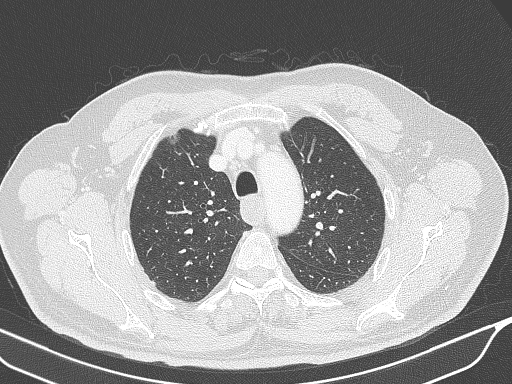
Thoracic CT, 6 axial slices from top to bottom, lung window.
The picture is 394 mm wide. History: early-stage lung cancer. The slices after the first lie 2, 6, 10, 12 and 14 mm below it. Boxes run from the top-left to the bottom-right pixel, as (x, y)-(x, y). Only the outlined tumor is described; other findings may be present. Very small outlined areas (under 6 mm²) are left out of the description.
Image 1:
Nodule within the upper right lung, anteriorly, about 11 by 8 mm in this plane. The tumor is larger on the slices below. Position: (168, 135)-(180, 144).
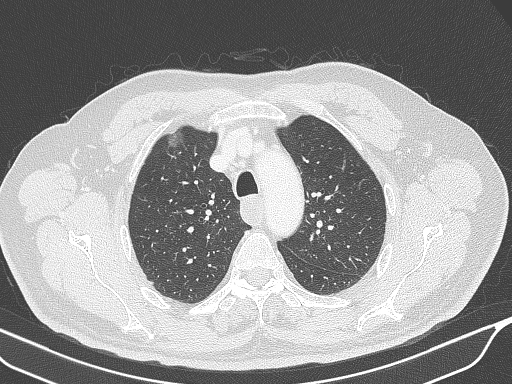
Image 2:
A nodule is seen in the upper right lung, anteriorly; it measures about 15 by 13 mm here. Its bounding box is (167, 130)-(185, 146).
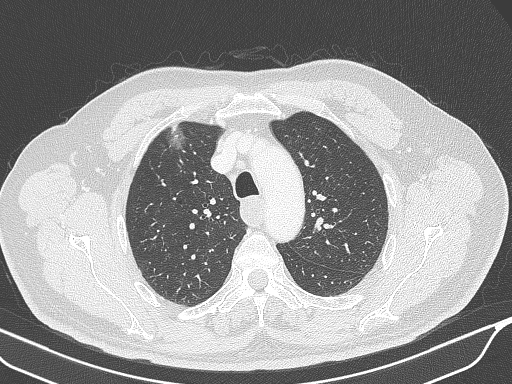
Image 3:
A nodule is seen in the upper right lung, surrounded by aerated lung, anteriorly; it measures about 16 x 16 mm here.
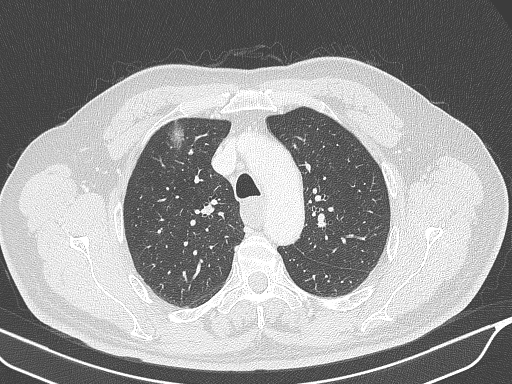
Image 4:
The nodule measures about 19 x 14 mm here.
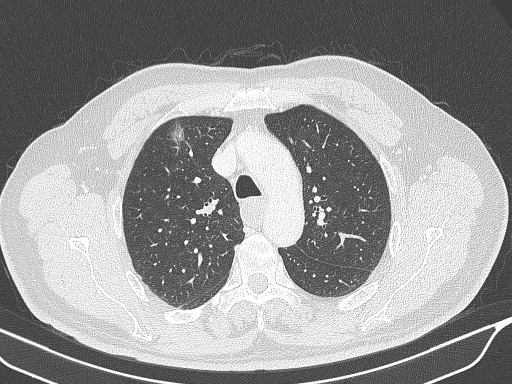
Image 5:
At this level it is about 1.8 x 1.2 cm.
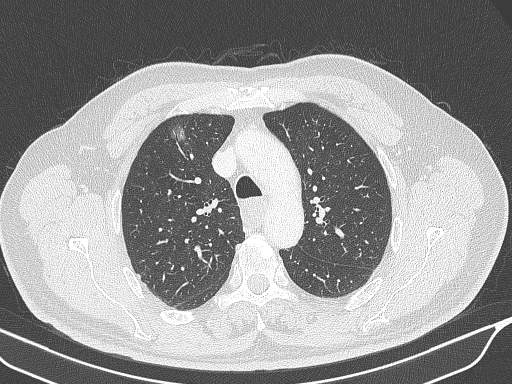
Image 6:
It measures about 1.5 x 1.2 cm on this slice.
Impression: Nodule measuring 1.9 x 1.4 cm on its widest slice and 20 mm from top to bottom, volume about 2.3 mL. In keeping with the known early-stage lung cancer.